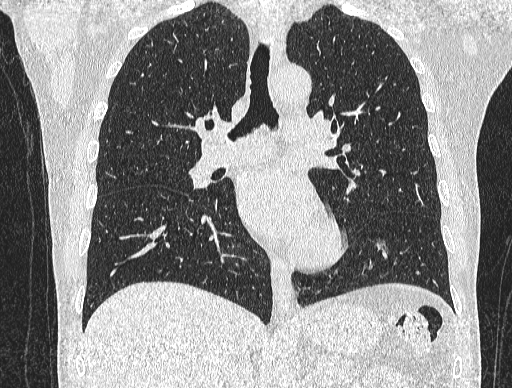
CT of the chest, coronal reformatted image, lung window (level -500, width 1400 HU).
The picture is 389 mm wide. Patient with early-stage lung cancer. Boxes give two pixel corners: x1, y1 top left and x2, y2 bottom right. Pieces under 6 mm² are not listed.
There is a nodule within the lower left lung, with aerated lung around it, measuring about 11 x 10 mm on this plane. Its bounding box is x1=376 y1=240 x2=387 y2=253. This is the known early-stage lung cancer.